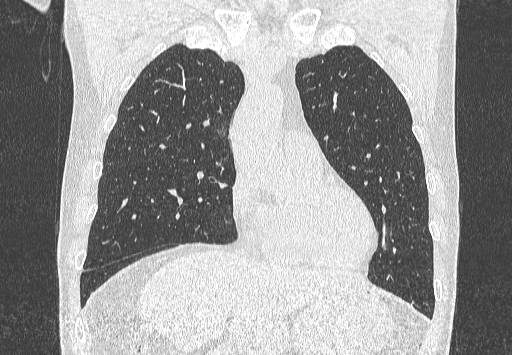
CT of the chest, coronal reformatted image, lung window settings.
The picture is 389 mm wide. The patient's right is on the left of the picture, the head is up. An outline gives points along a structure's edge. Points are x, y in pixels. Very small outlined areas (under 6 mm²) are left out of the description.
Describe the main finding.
Nodule within the mid right lung, about 13 by 10 mm in this plane. Only the margin of the tumor lies in this plane.
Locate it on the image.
Its outline runs through 223,120 227,121 226,125 227,133 225,134 225,136 223,136 222,133 218,133 216,130.